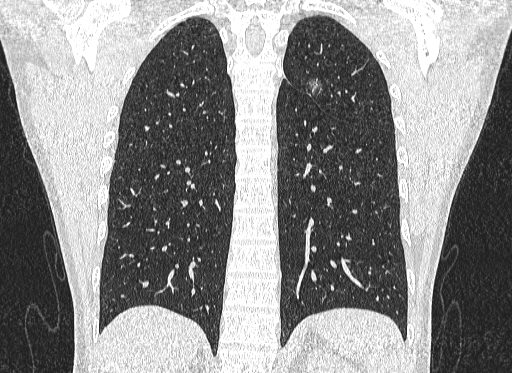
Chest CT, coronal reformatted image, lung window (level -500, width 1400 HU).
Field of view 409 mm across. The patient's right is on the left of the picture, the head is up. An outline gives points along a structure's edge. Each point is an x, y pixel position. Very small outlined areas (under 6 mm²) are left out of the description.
{"findings": "This plane shows a nodule in the upper left lung, surrounded by aerated lung, about 17 x 16 mm.", "position": "(311, 80) (316, 81) (319, 80) (320, 81) (321, 87) (323, 90) (323, 92) (321, 94) (316, 93) (313, 94) (311, 97) (309, 97) (305, 92) (304, 89) (308, 85) (308, 81).", "impression": "Primary lung cancer should be considered."}